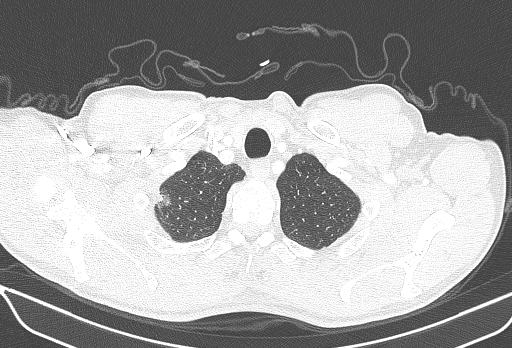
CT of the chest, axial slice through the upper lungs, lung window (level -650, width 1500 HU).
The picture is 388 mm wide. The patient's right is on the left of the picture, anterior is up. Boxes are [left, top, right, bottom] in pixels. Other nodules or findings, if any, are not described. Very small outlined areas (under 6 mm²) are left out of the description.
Findings: This slice shows a lesion within the upper right lung, about 16 by 12 mm. This slice lies near the upper end of the tumor. It lies within [158, 188, 173, 208].